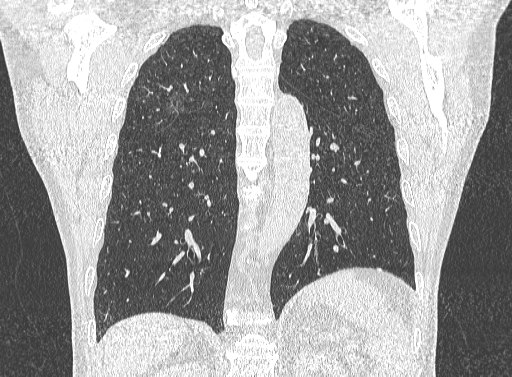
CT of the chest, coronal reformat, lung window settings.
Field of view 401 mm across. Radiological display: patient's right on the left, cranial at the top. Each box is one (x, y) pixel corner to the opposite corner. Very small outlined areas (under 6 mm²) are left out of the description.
On this image: This plane shows a nodule in the right lung, surrounded by aerated lung, about 18 by 16 mm. Position: (166, 94) to (184, 114).
IMPRESSION: Concerning for primary lung cancer.